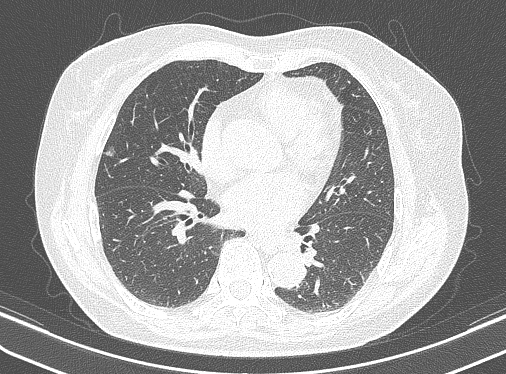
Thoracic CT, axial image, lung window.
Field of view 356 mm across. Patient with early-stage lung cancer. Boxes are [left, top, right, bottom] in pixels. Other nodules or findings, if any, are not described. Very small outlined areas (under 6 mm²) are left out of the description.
On this image: This slice shows a nodule within the right lung, about 9 x 9 mm. It lies within [105, 146, 116, 157].
Conclusion: In keeping with the known early-stage lung cancer.